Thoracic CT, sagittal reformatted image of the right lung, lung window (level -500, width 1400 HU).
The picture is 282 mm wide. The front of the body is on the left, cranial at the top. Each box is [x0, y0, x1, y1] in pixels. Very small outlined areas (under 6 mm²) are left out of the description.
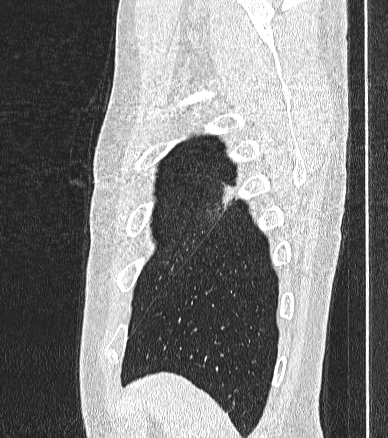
Description: A nodule is seen within the mid right lung; it measures about 10 by 8 mm here. It lies within [225, 187, 234, 199].
Impression: Concerning for primary lung cancer.